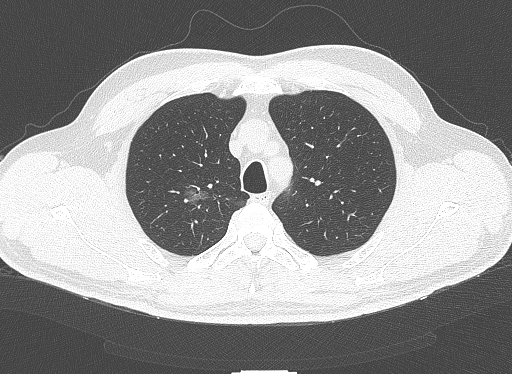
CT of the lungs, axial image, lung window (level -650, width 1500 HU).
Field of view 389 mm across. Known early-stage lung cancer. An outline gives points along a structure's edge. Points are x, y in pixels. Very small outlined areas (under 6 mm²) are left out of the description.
FINDINGS: There is a nodule in the upper right lung, surrounded by aerated lung, measuring about 2.0 x 1.3 cm on this slice. Outline: 185,187 190,188 194,191 207,193 208,197 206,199 203,198 200,201 200,204 198,206 195,206 190,203 189,197 184,195 183,190.
Summary: In keeping with the known early-stage lung cancer.